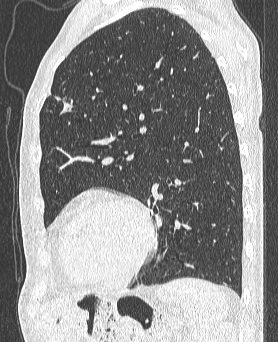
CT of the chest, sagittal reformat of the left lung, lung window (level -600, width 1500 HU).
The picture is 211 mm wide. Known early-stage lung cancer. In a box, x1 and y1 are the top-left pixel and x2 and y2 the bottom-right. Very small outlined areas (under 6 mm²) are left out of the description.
Description: Nodule within the left lung, with aerated lung around it, toward the front, about 17 by 12 mm in this plane. It lies within x1=61 y1=96 x2=74 y2=114.
Conclusion: In keeping with the known early-stage lung cancer.